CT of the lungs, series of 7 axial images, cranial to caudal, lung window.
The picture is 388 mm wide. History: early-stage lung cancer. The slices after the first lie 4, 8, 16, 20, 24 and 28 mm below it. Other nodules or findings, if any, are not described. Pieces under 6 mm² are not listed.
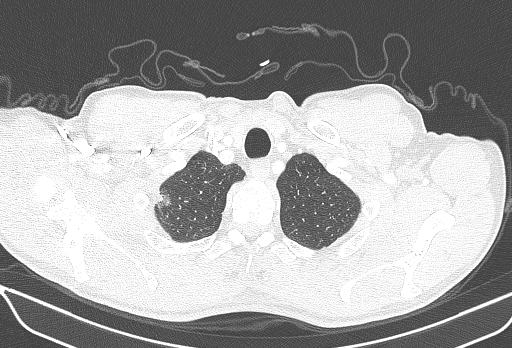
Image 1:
Lesion in the upper right lung, about 16 x 12 mm in this plane. The tumor is larger on the slices below.
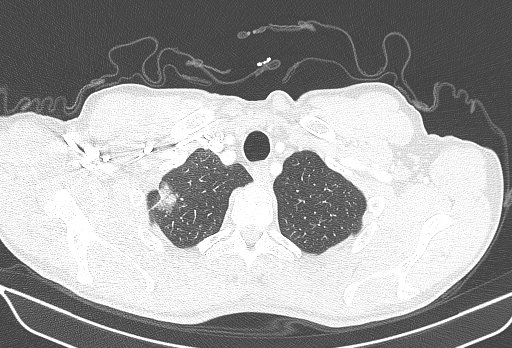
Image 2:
Lesion within the upper right lung, with aerated lung around it, about 2.7 x 2.2 cm in this plane.
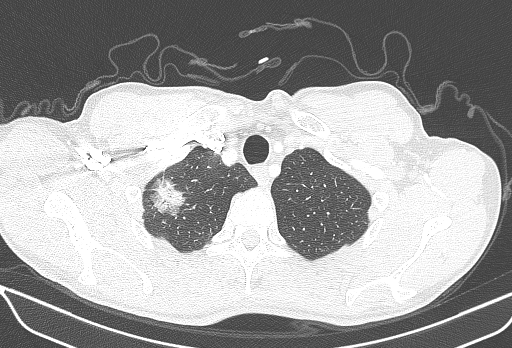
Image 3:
It measures about 33 by 26 mm on this slice.
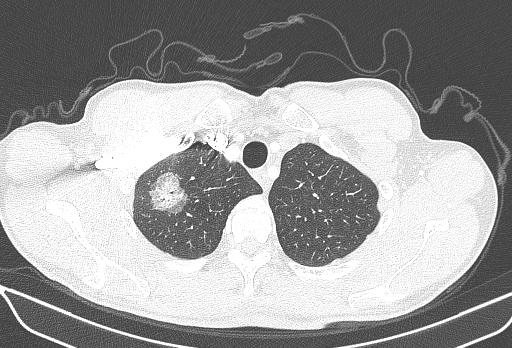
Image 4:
At this level it is about 34 by 29 mm.
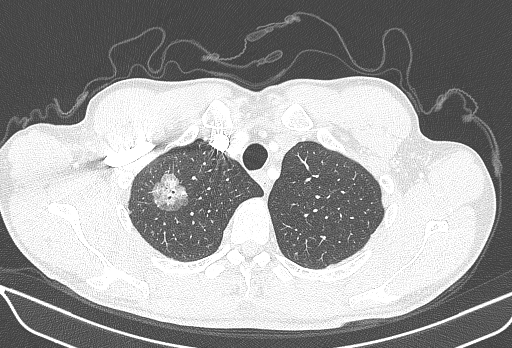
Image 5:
It measures about 3.1 x 2.8 cm on this slice.
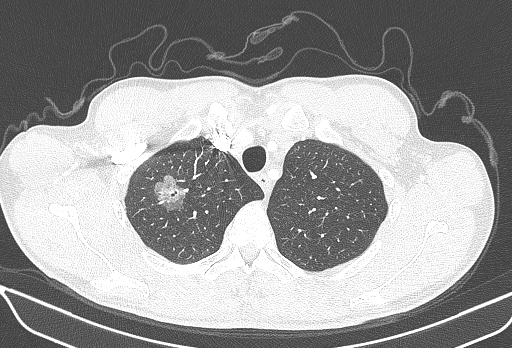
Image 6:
It measures about 29 by 28 mm on this slice.
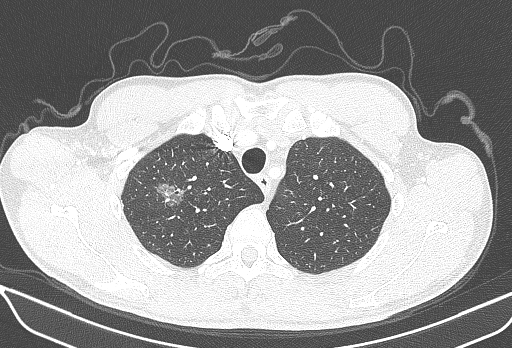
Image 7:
At this level it is about 2.3 x 1.8 cm.
IMPRESSION: Mass measuring 34 by 29 mm on its widest slice and 39 mm from top to bottom, volume about 16 mL. This is the known early-stage lung cancer.